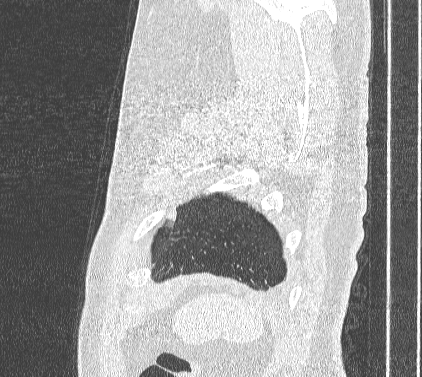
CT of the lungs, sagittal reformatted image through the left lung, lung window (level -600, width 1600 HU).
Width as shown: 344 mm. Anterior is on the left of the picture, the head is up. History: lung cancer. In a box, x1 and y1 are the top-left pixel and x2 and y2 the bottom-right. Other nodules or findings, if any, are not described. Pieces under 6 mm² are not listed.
- Findings: This plane shows a lesion in the lower left lung, about 12 by 9 mm. This plane passes near the tumor's edge.
- Position: It lies within x1=166 y1=208 x2=175 y2=221.